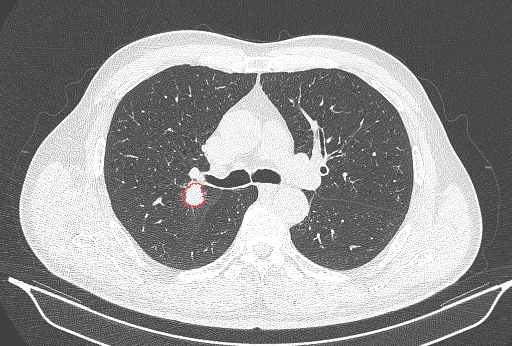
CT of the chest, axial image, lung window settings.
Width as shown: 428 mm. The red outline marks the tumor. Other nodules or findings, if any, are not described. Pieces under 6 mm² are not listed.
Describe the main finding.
Solid nodule within the mid right lung, with aerated lung around it, about 2.0 x 1.8 cm in this plane. Suspicious for primary lung cancer.